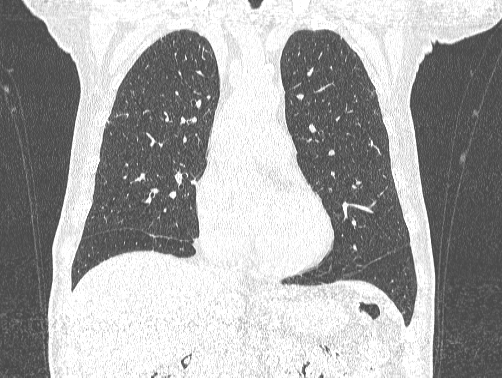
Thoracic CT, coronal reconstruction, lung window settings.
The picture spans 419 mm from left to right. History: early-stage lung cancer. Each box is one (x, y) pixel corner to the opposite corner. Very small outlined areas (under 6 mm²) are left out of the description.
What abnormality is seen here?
There is a nodule in the mid right lung, surrounded by aerated lung, measuring about 10 x 7 mm on this plane. This plane passes near the tumor's edge.
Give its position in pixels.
Location on the image: (133, 177) to (144, 184).